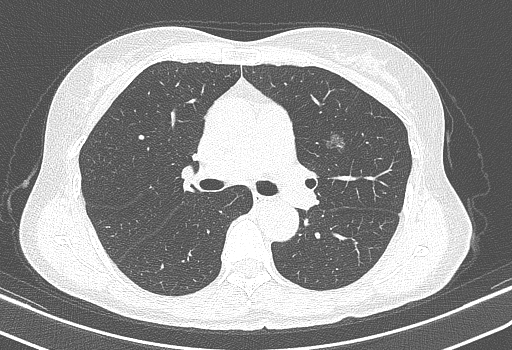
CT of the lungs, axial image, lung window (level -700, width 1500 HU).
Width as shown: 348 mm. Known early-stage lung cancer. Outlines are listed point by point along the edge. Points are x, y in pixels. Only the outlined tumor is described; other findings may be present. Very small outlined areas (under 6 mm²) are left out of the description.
A nodule is seen within the left lung, with aerated lung around it; it measures about 14 x 12 mm here. Its edge follows 328,135 336,135 345,140 346,143 343,148 340,150 335,150 332,147 328,147. This is the known early-stage lung cancer.